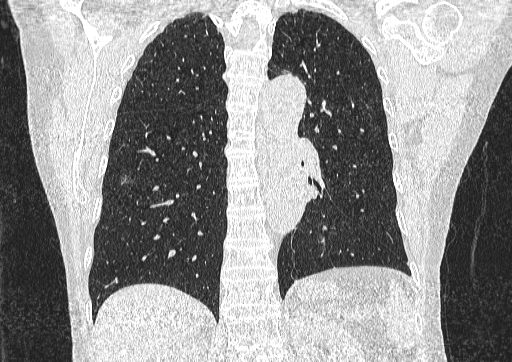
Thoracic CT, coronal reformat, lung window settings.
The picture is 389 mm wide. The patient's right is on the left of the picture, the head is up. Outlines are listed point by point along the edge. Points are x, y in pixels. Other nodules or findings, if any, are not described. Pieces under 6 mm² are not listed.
The outlined tumor is cut in two separate parts on this plane. The tumor lies in the mid left lung. Part 1 measures about 14 x 12 mm. Part 2 measures about 13 x 8 mm. This plane passes near the tumor's edge. Part 1. Its edge follows 310,162 316,162 320,170 320,174 317,175 315,178 312,175 307,174 304,169 304,166 306,163. Part 2. Outline: 318,184 320,187 322,184 322,187 319,192 314,192 313,194 310,194 307,191 308,187 310,186 316,187.